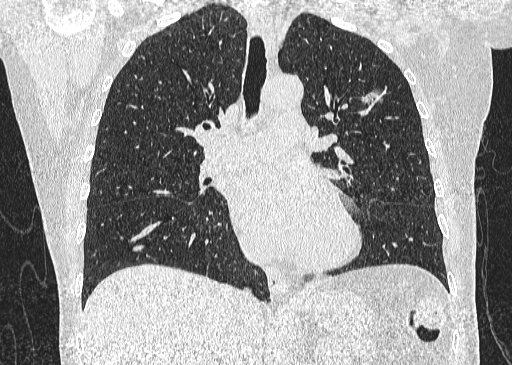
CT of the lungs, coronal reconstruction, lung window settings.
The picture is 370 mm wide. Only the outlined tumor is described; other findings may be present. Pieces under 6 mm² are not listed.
Description: There is a nodule in the left lung, surrounded by aerated lung, measuring about 18 by 15 mm on this plane.
IMPRESSION: Primary lung cancer should be considered.